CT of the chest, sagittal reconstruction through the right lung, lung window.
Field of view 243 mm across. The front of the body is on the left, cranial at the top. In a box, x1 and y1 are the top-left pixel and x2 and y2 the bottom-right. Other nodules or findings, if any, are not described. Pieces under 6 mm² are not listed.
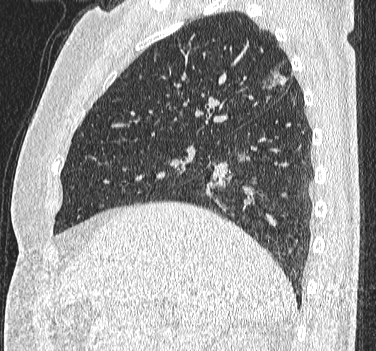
This plane shows a nodule in the upper right lung, surrounded by aerated lung, posteriorly, about 19 by 15 mm. Its bounding box is x1=261 y1=67 x2=287 y2=92. Suspicious for primary lung cancer.